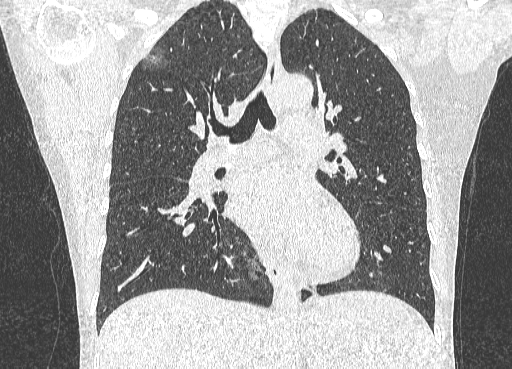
Thoracic CT, coronal reformat, lung window settings.
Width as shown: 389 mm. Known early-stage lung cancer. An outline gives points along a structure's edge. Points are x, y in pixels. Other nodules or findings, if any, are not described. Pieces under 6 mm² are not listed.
Findings: There is a nodule in the upper right lung, measuring about 2.4 x 2.0 cm on this plane. Outline: 154,46 160,46 162,49 166,49 168,53 167,60 169,63 165,69 146,71 142,67 142,62 144,60 145,55 148,55.
Summary: In keeping with the known early-stage lung cancer.